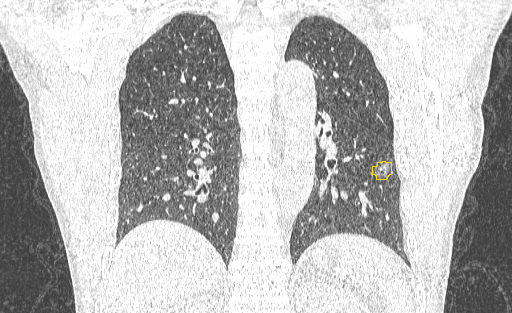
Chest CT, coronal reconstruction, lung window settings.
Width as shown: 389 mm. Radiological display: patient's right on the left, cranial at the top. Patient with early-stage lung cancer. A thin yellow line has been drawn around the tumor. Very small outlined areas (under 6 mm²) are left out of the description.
There is a nodule in the lower left lung, surrounded by aerated lung, measuring about 16 by 14 mm on this plane. This is the known early-stage lung cancer.